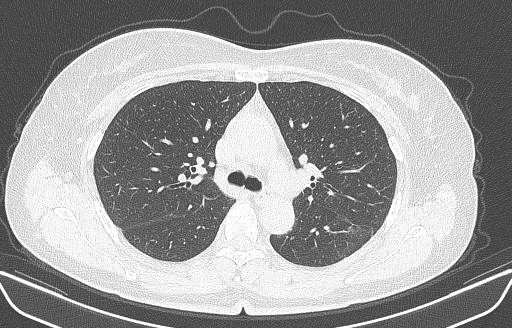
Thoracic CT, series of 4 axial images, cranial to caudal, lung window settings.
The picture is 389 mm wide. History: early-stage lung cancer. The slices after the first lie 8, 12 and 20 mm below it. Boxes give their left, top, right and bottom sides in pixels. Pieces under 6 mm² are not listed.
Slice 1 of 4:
This slice shows a nodule in the left lung, surrounded by aerated lung, toward the back, about 10 by 6 mm. The tumor is larger on the slices below. Its bounding box is left=350, top=226, right=356, bottom=238.
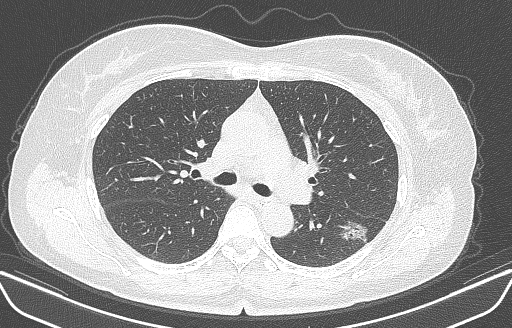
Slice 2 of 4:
A nodule is seen within the mid left lung, with aerated lung around it, posteriorly; it measures about 22 x 18 mm here. It lies within left=342, top=221, right=367, bottom=242.
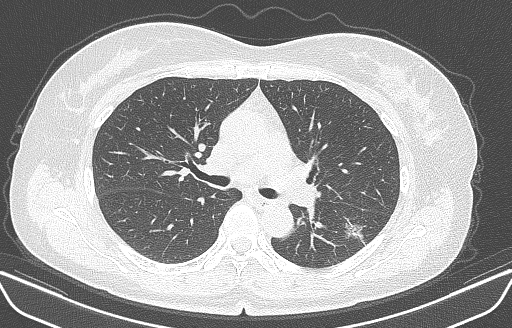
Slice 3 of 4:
It measures about 17 by 16 mm on this slice. Position: left=342, top=221, right=363, bottom=241.
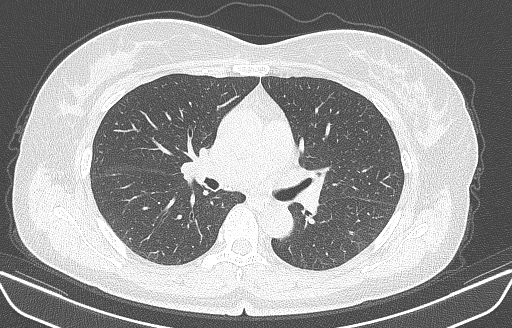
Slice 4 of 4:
At this level it is about 1.2 x 1.0 cm. This slice lies near the lower end of the tumor. It lies within left=349, top=226, right=363, bottom=236.
Conclusion: Nodule measuring 2.2 x 1.8 cm on its widest slice and 21 mm from top to bottom, volume about 3.1 mL. This is the known early-stage lung cancer.